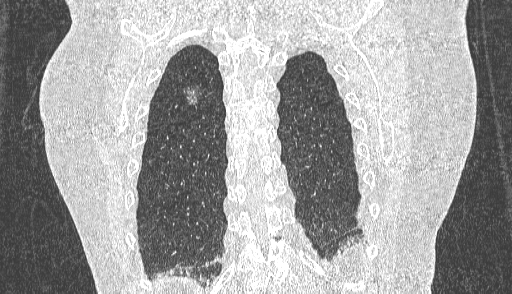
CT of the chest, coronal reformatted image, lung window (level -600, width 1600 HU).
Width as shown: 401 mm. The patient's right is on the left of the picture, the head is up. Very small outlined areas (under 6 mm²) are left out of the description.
Description: Nodule in the right lung, surrounded by aerated lung, about 1.7 x 1.5 cm in this plane.
IMPRESSION: Concerning for primary lung cancer.